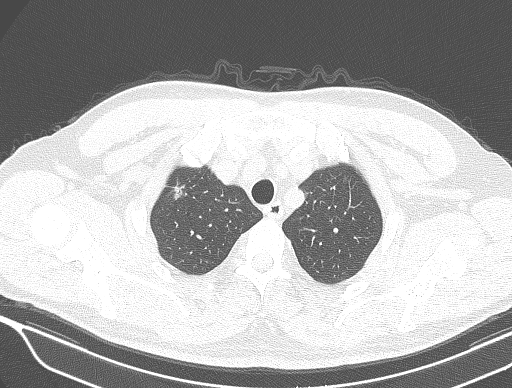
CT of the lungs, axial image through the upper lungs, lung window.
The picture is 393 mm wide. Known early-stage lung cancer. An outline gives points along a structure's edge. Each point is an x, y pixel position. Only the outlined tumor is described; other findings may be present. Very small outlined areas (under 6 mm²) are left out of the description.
Nodule within the upper right lung, with aerated lung around it, anteriorly, about 16 x 9 mm in this plane. Its edge follows 179,181 184,183 185,186 182,196 180,199 177,200 175,199 173,194 175,192 174,186 176,182. In keeping with the known early-stage lung cancer.